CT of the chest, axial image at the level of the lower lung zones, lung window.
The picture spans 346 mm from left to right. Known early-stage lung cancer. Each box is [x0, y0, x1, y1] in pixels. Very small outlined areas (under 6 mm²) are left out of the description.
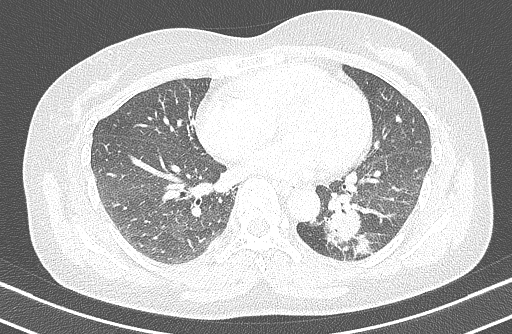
Description: Solid lesion within the lower left lung, posteriorly, about 26 by 25 mm in this plane. Its bounding box is [325, 209, 360, 244].
Conclusion: In keeping with the known early-stage lung cancer.